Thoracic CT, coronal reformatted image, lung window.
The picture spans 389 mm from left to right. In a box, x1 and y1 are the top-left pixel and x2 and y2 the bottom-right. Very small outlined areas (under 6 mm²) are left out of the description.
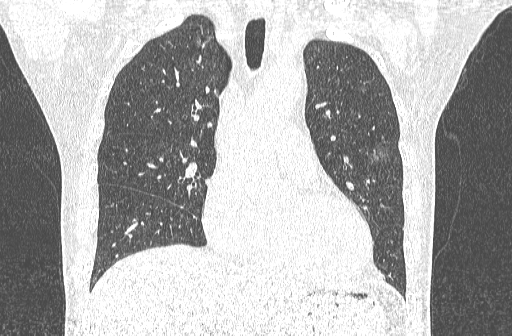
On this image: A nodule is seen within the mid left lung, with aerated lung around it; it measures about 18 x 17 mm here. It lies within x1=368 y1=145 x2=390 y2=165.
Impression: Suspicious for primary lung cancer.